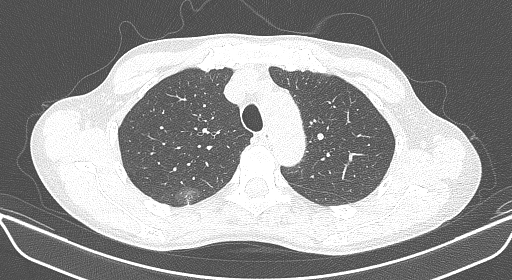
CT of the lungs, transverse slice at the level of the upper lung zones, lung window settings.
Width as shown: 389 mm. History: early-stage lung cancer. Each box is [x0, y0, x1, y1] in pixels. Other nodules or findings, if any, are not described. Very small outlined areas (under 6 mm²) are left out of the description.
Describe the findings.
A nodule is seen within the upper right lung, toward the back; it measures about 22 by 14 mm here. This is the known early-stage lung cancer.
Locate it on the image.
Location on the image: [174, 188, 201, 204].